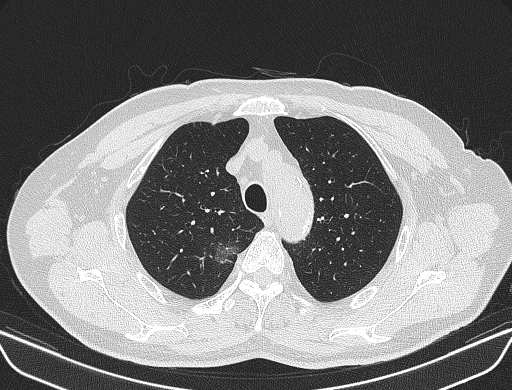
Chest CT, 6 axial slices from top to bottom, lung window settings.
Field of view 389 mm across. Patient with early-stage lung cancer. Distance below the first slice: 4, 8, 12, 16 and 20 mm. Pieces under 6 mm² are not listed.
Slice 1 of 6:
This slice shows a nodule within the upper right lung, toward the back, about 19 by 17 mm.
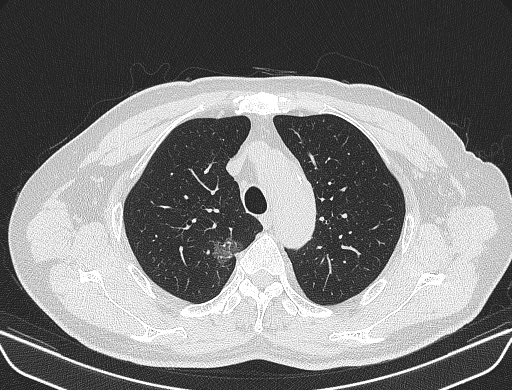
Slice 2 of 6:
At this level it is about 2.4 x 1.9 cm.
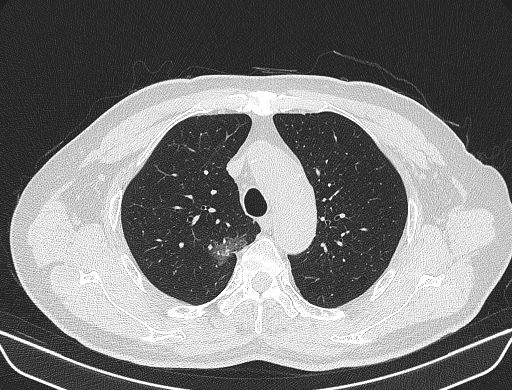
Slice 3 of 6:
A nodule is seen in the upper right lung; it measures about 30 by 20 mm here.
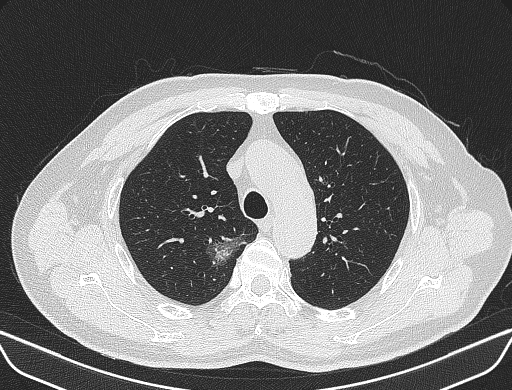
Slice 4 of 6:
A nodule is seen in the upper right lung; it measures about 2.9 x 2.0 cm here.
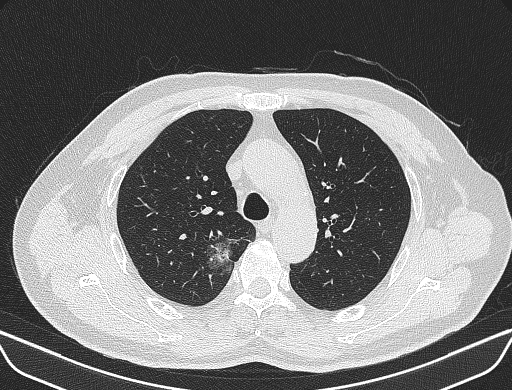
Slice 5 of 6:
A nodule is seen within the upper right lung, toward the back; it measures about 30 x 21 mm here.
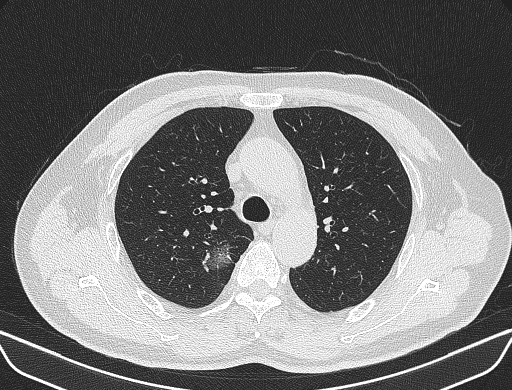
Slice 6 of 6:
A nodule is seen within the right lung, posteriorly; it measures about 23 by 19 mm here.
Conclusion: The nodule measures 30 x 20 mm at its widest and spans 30 mm craniocaudally. In keeping with the known early-stage lung cancer.